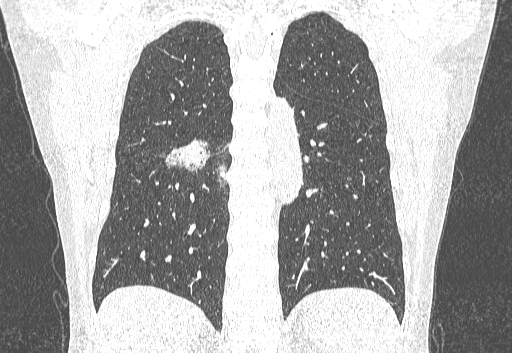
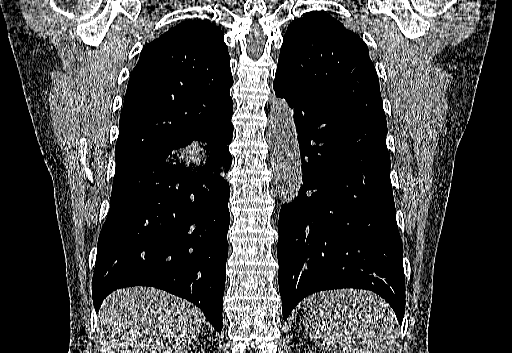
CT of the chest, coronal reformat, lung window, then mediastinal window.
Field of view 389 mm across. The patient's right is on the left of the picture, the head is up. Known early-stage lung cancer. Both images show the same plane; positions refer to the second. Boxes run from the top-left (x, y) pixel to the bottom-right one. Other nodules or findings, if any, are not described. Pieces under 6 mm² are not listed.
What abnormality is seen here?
A solid mass is seen in the mid right lung, surrounded by aerated lung; it measures about 38 x 26 mm here. This is the known early-stage lung cancer.
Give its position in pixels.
Its bounding box is (163, 140) to (210, 175).